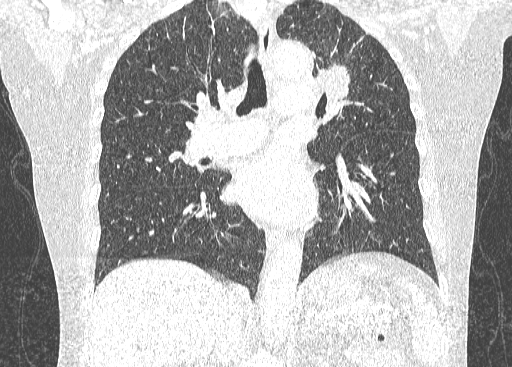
Thoracic CT, coronal reformat, lung window (level -650, width 1500 HU).
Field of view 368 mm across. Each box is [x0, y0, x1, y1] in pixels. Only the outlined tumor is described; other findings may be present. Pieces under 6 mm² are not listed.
- Findings: This plane shows a solid mass within the upper left lung, about 3.1 x 2.8 cm.
- Position: [313, 61, 350, 103].
- Impression: Primary lung cancer should be considered.